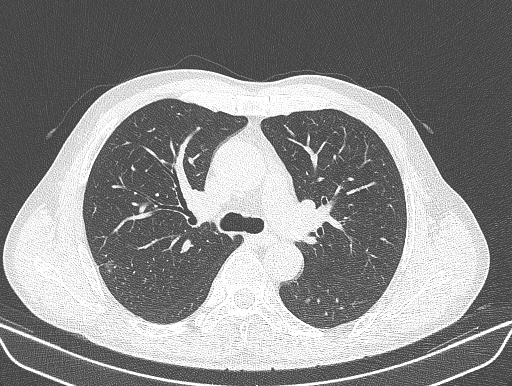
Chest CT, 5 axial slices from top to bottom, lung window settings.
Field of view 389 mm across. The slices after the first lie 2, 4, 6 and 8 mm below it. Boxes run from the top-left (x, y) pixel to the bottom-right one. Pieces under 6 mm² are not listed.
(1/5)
There is a nodule in the right lung, surrounded by aerated lung, posteriorly, measuring about 1.3 x 1.0 cm on this slice. It lies within (106, 262) to (121, 274).
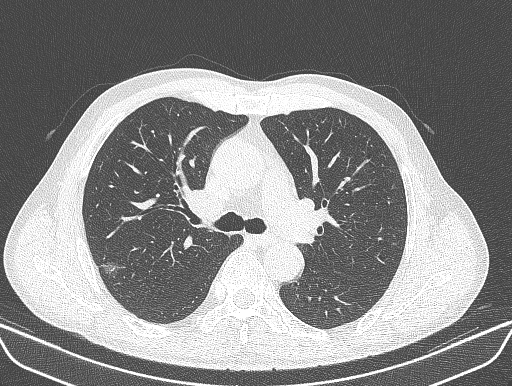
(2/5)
At this level it is about 15 x 11 mm. Location on the image: (103, 262) to (122, 276).
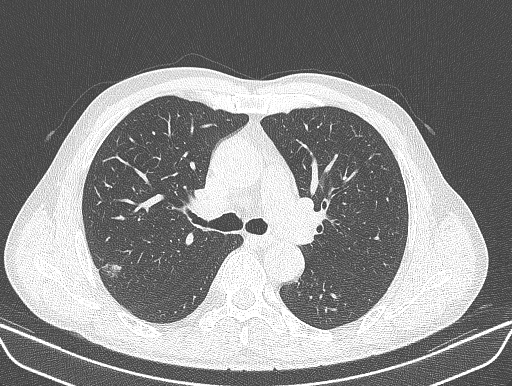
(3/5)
The nodule measures about 16 x 13 mm here. Location on the image: (101, 261) to (121, 277).
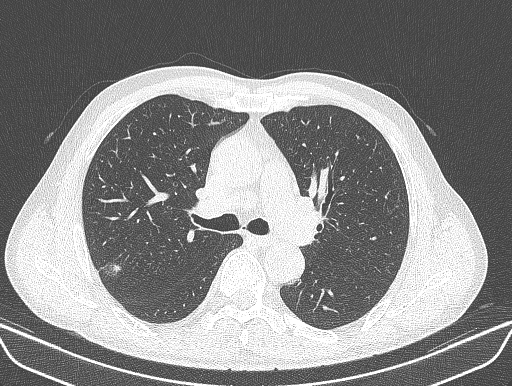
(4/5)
The nodule measures about 15 x 13 mm here. It lies within (101, 261) to (120, 277).
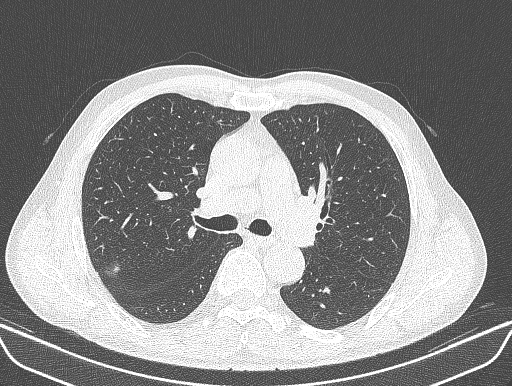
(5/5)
It measures about 16 by 12 mm on this slice. Location on the image: (101, 262) to (121, 277).
IMPRESSION: The nodule measures 16 x 12 mm at its widest and spans 12 mm craniocaudally. Suspicious for primary lung cancer.